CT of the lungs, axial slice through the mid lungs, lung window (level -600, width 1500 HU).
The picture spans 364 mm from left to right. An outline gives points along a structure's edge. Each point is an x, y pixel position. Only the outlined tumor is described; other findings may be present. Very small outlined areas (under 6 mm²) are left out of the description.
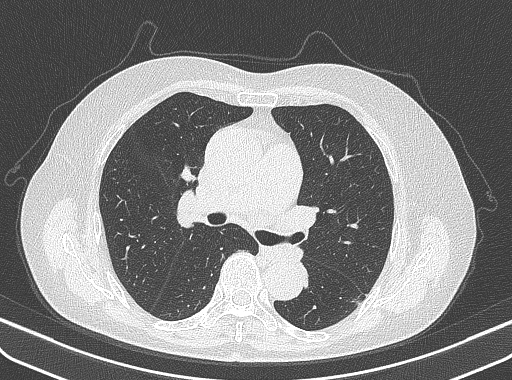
{"findings": "There is a nodule in the mid left lung, toward the back, measuring about 12 by 8 mm on this slice.", "position": "Its outline runs through 358,294 366,295 366,300 363,300 362,304 352,302 352,297 357,297.", "impression": "Primary lung cancer should be considered."}